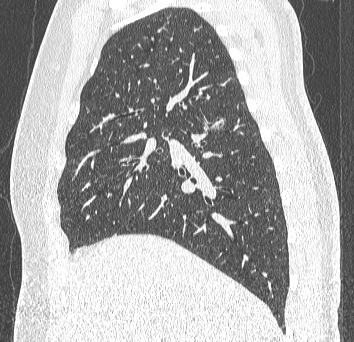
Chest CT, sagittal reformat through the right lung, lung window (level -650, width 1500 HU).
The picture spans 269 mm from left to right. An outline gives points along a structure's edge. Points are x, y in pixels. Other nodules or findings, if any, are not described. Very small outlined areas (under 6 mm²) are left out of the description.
Findings: A nodule is seen within the mid right lung, with aerated lung around it, posteriorly; it measures about 1.9 x 1.6 cm here. Its outline runs through 213,115 219,115 225,118 223,131 217,131 216,133 205,131 203,122 206,121 208,117 211,117.
Impression: Primary lung cancer should be considered.